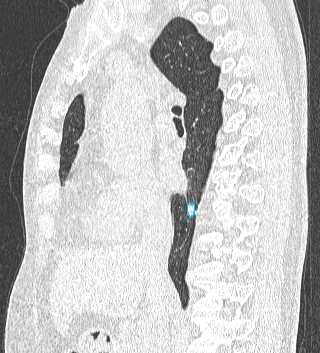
CT of the chest, sagittal reformat of the right lung, lung window (level -600, width 1500 HU).
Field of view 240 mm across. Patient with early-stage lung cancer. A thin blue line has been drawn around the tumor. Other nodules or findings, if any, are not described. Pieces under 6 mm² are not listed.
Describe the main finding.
This plane shows a nodule in the lower right lung, about 9 x 5 mm. Only the margin of the tumor lies in this plane.